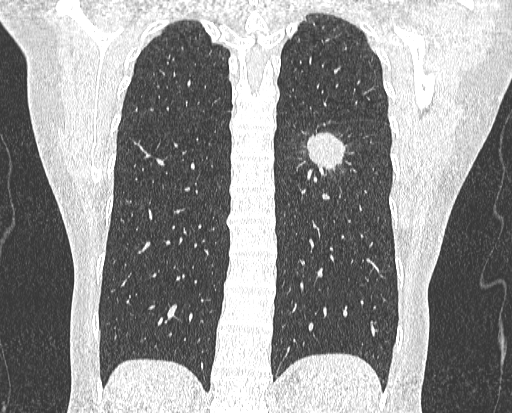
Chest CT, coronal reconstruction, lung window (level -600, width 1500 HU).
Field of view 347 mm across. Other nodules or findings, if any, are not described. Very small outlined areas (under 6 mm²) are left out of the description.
There is a solid nodule in the mid left lung, surrounded by aerated lung, measuring about 3.1 x 2.5 cm on this plane. Suspicious for primary lung cancer.